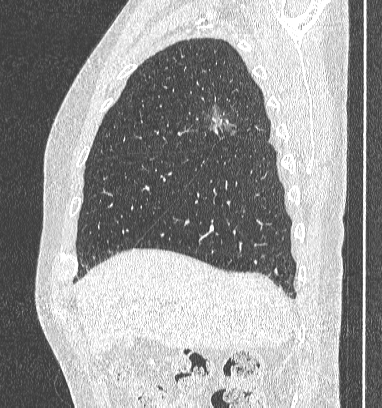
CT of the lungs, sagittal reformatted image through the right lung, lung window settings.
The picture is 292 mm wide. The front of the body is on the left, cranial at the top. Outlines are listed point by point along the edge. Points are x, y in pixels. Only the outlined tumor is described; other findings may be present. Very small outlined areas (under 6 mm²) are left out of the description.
Description: A nodule is seen within the mid right lung, with aerated lung around it; it measures about 26 x 18 mm here. Its edge follows (214, 104) (217, 104) (220, 108) (222, 108) (225, 111) (224, 116) (226, 118) (229, 118) (236, 128) (230, 128) (228, 132) (220, 131) (218, 134) (215, 134) (211, 130) (210, 125) (208, 123) (209, 120) (208, 116) (211, 113) (212, 107).
Conclusion: Suspicious for primary lung cancer.